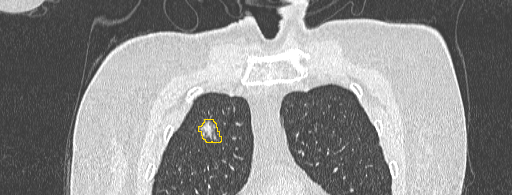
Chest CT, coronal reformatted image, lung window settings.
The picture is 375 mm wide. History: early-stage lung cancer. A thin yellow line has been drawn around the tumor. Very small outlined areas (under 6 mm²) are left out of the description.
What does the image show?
This plane shows a nodule in the right lung, surrounded by aerated lung, about 1.9 x 1.3 cm. In keeping with the known early-stage lung cancer.